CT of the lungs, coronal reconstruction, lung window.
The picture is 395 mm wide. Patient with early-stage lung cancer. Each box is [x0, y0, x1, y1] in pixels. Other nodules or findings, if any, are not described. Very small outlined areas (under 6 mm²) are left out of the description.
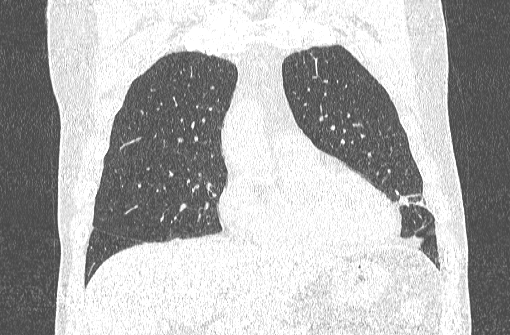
- Findings: A nodule is seen in the lower left lung; it measures about 12 by 9 mm here. Only the margin of the tumor lies in this plane.
- Position: It lies within [398, 193, 408, 204].